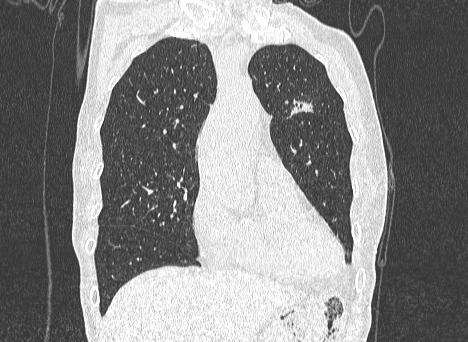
Chest CT, coronal reformatted image, lung window (level -600, width 1500 HU).
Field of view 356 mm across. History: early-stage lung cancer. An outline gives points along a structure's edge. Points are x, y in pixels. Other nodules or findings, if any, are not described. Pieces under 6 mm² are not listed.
Nodule in the left lung, surrounded by aerated lung, about 1.8 x 1.7 cm in this plane. Its outline runs through 295,99 300,99 301,101 310,101 312,109 311,114 292,114 292,101 294,101. In keeping with the known early-stage lung cancer.